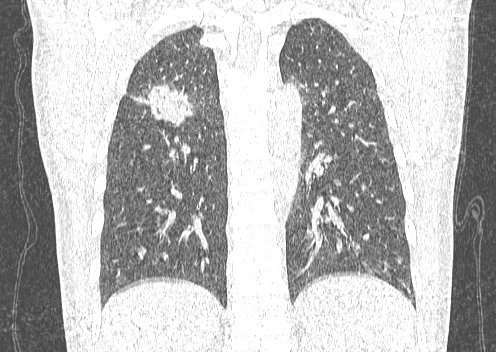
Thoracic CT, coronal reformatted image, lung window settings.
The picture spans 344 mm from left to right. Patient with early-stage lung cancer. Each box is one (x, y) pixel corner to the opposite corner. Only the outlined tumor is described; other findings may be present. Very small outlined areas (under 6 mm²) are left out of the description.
- Findings: A solid mass is seen in the right lung, surrounded by aerated lung; it measures about 36 x 27 mm here.
- Position: (144, 82) to (192, 126).
- Impression: In keeping with the known early-stage lung cancer.